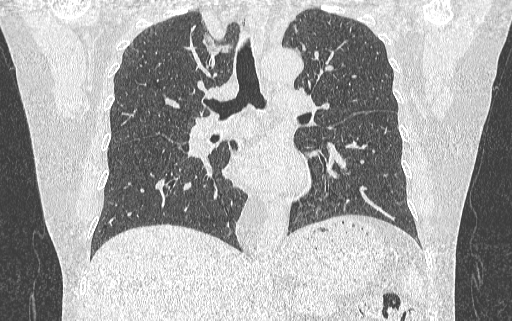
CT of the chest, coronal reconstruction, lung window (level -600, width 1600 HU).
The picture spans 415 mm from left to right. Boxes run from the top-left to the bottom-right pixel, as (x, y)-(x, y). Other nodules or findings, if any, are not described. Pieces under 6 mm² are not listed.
- Findings: A nodule is seen within the upper right lung; it measures about 27 x 22 mm here.
- Position: It lies within (202, 33)-(232, 57).
- Impression: Primary lung cancer should be considered.